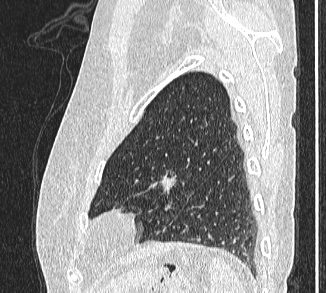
CT of the lungs, sagittal reformat through the left lung, lung window (level -500, width 1400 HU).
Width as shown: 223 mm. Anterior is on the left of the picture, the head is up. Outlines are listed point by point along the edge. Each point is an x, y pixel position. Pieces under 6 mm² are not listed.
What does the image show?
There is a solid nodule in the lower left lung, surrounded by aerated lung, measuring about 12 x 11 mm on this plane. Concerning for primary lung cancer.
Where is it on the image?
Its outline runs through (165, 173) (169, 173) (171, 176) (174, 177) (174, 183) (170, 187) (170, 189) (164, 189) (164, 187) (159, 183) (160, 178) (162, 178).